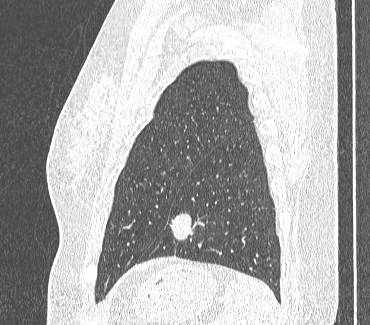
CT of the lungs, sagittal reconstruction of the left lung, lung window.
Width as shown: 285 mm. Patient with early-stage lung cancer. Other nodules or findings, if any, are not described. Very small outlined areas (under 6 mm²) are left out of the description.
FINDINGS: There is a solid nodule in the lower left lung, surrounded by aerated lung, measuring about 2.3 x 2.1 cm on this plane.
Impression: In keeping with the known early-stage lung cancer.